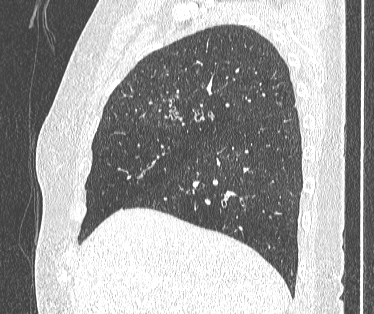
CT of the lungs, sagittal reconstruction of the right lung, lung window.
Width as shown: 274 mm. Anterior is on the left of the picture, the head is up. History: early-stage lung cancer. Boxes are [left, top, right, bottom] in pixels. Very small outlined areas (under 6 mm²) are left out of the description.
This plane shows a nodule in the right lung, surrounded by aerated lung, about 12 x 11 mm. Its bounding box is [174, 86, 188, 100]. This is the known early-stage lung cancer.